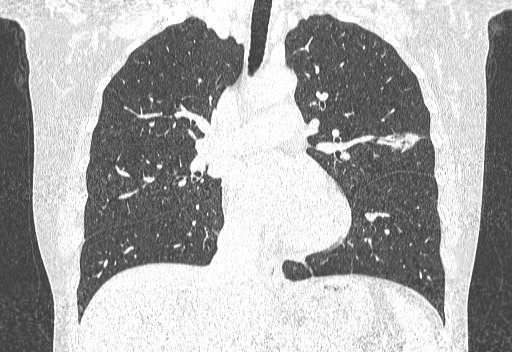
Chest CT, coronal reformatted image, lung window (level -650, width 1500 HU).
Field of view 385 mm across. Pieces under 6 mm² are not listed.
Description: Solid nodule in the mid left lung, surrounded by aerated lung, about 23 x 18 mm in this plane.
IMPRESSION: Concerning for primary lung cancer.